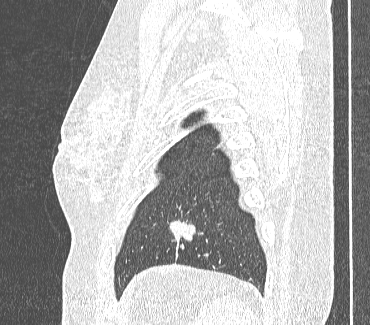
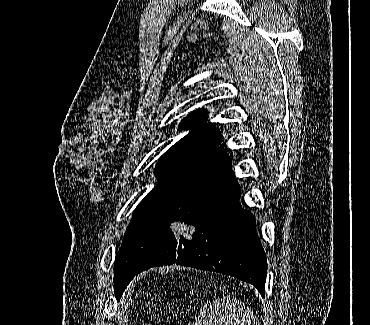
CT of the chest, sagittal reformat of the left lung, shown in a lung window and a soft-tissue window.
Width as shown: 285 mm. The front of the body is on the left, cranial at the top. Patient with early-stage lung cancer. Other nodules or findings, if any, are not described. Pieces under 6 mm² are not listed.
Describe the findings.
This plane shows a solid nodule within the lower left lung, with aerated lung around it, about 2.2 x 1.8 cm. In keeping with the known early-stage lung cancer.
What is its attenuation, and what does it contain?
It has a median CT number of about 40 HU.